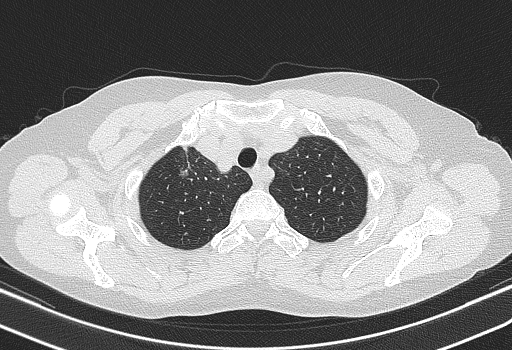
CT of the chest, series of 6 axial images, cranial to caudal, lung window settings.
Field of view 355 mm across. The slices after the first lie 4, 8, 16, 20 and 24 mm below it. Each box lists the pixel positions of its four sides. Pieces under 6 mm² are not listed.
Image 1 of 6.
There is a nodule in the upper right lung, surrounded by aerated lung, measuring about 15 by 7 mm on this slice. This slice lies near the upper end of the tumor. Position: left=180, top=157, right=191, bottom=177.
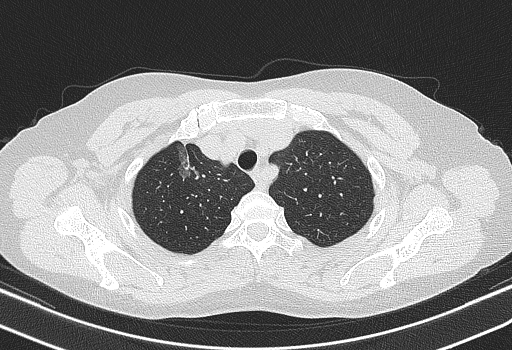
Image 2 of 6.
It measures about 24 by 10 mm on this slice. It lies within left=177, top=145, right=191, bottom=178.
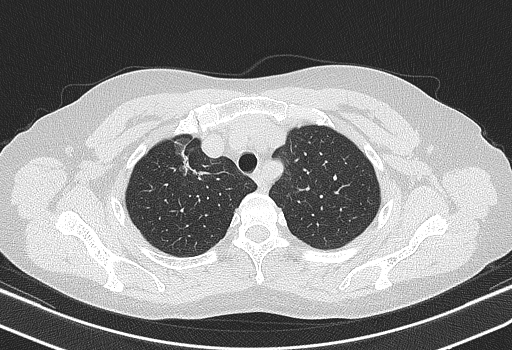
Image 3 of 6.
A nodule is seen in the upper right lung, anteriorly; it measures about 28 by 13 mm here. Location on the image: left=174, top=138, right=191, bottom=177.
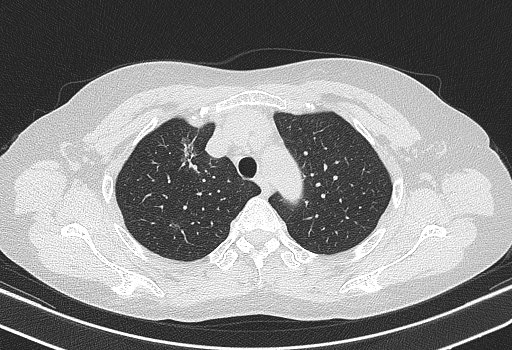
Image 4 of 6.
Nodule in the upper right lung, surrounded by aerated lung, toward the front, about 24 x 14 mm in this plane. Its bounding box is left=180, top=138, right=199, bottom=172.
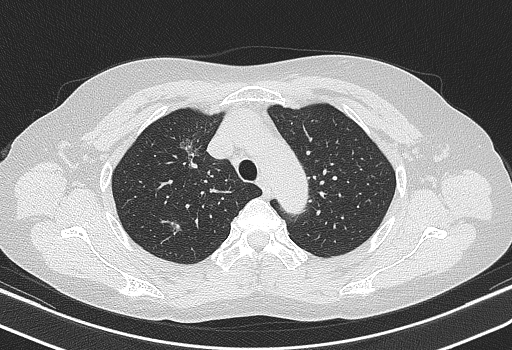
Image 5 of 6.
It measures about 23 x 13 mm on this slice. Position: left=181, top=139, right=199, bottom=167.
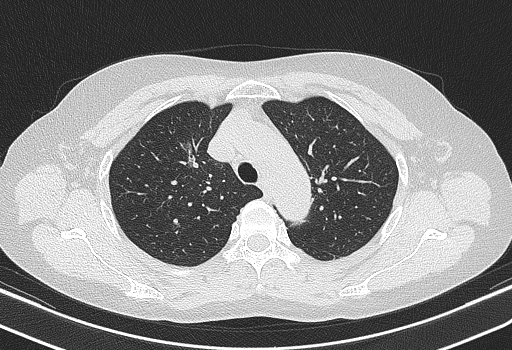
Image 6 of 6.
At this level it is about 19 x 10 mm. It lies within left=182, top=141, right=197, bottom=166.
Impression: Nodule measuring 28 x 13 mm on its widest slice and 35 mm from top to bottom, volume about 5.3 mL. Primary lung cancer should be considered.